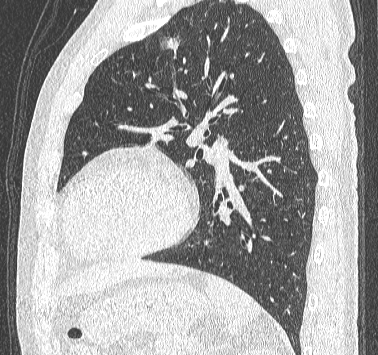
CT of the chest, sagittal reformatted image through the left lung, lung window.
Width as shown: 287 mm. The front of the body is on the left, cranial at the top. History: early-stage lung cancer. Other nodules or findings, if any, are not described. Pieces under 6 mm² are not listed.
Nodule in the upper left lung, surrounded by aerated lung, toward the front, about 2.0 x 1.7 cm in this plane. In keeping with the known early-stage lung cancer.